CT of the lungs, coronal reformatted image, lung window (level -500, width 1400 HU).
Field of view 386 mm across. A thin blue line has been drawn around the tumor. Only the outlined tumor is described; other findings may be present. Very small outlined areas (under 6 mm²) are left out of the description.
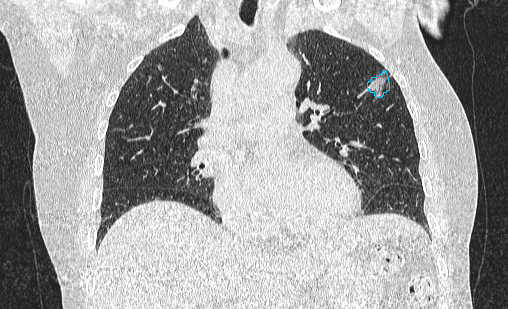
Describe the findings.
Nodule within the left lung, with aerated lung around it, about 20 x 17 mm in this plane. Concerning for primary lung cancer.